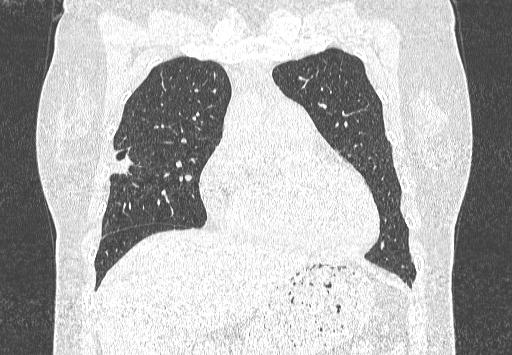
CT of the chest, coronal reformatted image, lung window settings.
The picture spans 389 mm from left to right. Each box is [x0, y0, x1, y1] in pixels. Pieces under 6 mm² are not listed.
There is a nodule within the mid right lung, measuring about 13 x 8 mm on this plane. Only the margin of the tumor lies in this plane. It lies within [123, 158, 133, 173].